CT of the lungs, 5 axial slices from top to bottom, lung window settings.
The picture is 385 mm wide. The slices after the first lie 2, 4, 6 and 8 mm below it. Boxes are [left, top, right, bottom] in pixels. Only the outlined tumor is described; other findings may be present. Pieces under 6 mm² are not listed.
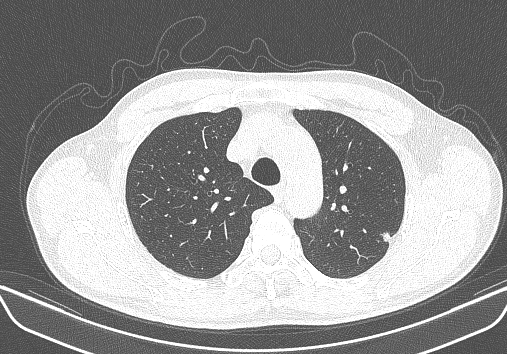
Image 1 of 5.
A nodule is seen within the upper left lung, posteriorly; it measures about 8 by 7 mm here. Position: [382, 233, 391, 240].
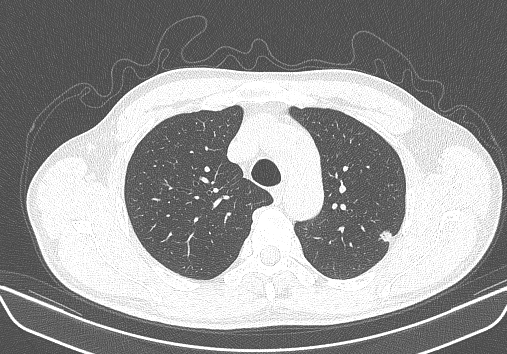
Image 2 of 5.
At this level it is about 12 by 10 mm. Location on the image: [378, 230, 392, 241].
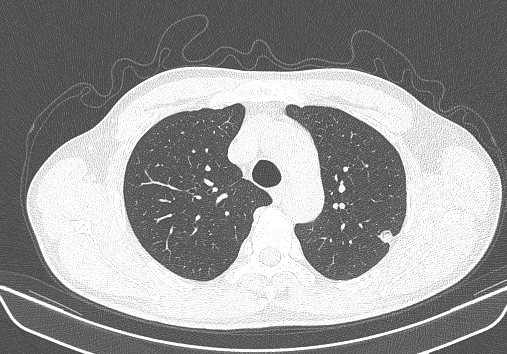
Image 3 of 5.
It measures about 12 x 11 mm on this slice. Position: [378, 230, 393, 243].
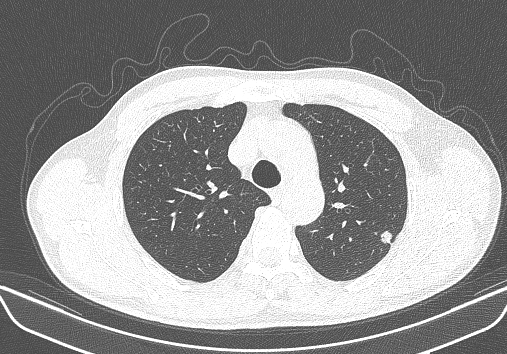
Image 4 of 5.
At this level it is about 1.1 x 1.0 cm. Location on the image: [380, 231, 392, 244].
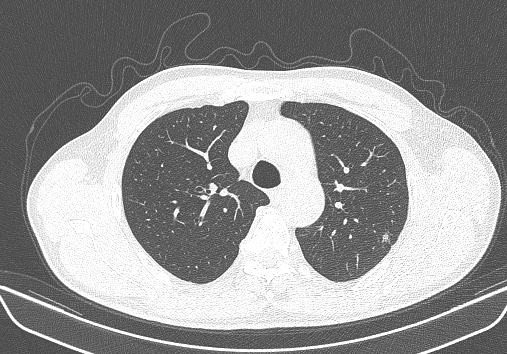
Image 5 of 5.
This slice shows a nodule within the upper left lung, with aerated lung around it, posteriorly, about 9 x 8 mm. Location on the image: [382, 233, 391, 243].
Impression: The solid nodule measures 12 by 11 mm at its widest and spans 13 mm craniocaudally. Primary lung cancer should be considered.